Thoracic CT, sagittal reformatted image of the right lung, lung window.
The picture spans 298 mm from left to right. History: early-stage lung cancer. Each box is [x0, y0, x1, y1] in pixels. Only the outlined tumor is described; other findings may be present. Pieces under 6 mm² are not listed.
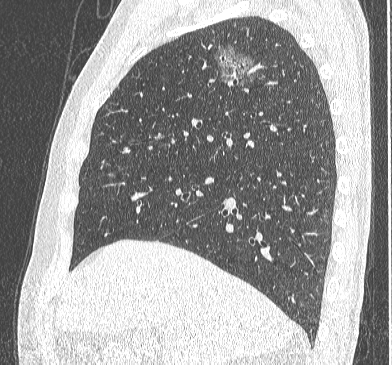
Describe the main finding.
Mass in the upper right lung, surrounded by aerated lung, about 4.2 x 3.0 cm in this plane. In keeping with the known early-stage lung cancer.
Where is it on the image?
Position: [214, 45, 261, 86].